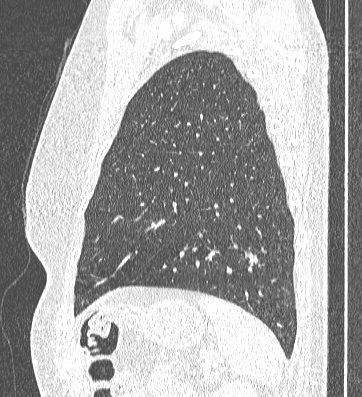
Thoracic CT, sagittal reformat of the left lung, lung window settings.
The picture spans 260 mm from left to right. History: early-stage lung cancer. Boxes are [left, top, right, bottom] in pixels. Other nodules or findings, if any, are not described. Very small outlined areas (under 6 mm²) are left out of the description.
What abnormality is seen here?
Nodule in the lower left lung, surrounded by aerated lung, posteriorly, about 14 by 10 mm in this plane. This plane passes near the tumor's edge.
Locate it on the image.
Position: [244, 250, 258, 265].